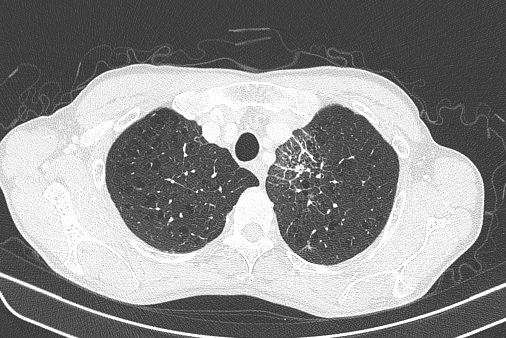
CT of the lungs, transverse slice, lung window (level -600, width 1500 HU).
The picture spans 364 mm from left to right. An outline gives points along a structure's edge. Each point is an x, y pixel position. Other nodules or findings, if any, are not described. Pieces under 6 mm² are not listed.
{"findings": "A mass is seen in the upper left lung; it measures about 38 x 34 mm here.", "position": "294,137 300,140 304,138 308,140 313,138 317,141 318,150 316,153 316,161 323,171 318,177 313,174 308,177 303,172 302,175 305,180 300,185 289,183 281,174 276,164 281,157 283,149.", "impression": "Suspicious for primary lung cancer."}